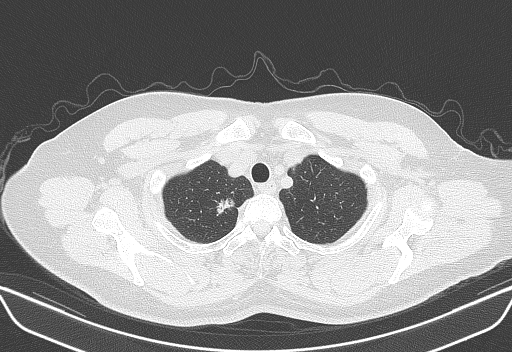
Thoracic CT, axial slice at the level of the upper lung zones, lung window (level -600, width 1500 HU).
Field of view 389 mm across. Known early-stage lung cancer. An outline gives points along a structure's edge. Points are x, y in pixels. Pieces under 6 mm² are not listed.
A solid nodule is seen in the upper right lung; it measures about 1.5 x 1.2 cm here. Its outline runs through 229,198 232,200 233,206 227,208 220,214 217,209 219,206 220,200 227,200. In keeping with the known early-stage lung cancer.